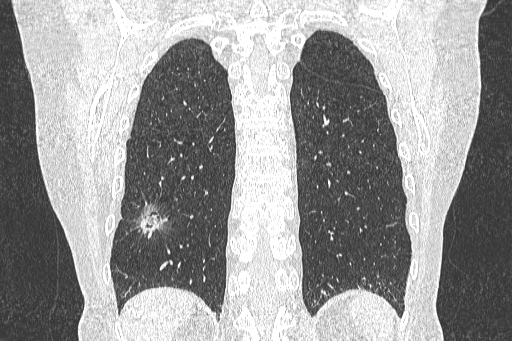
CT of the chest, coronal reformat, lung window (level -600, width 1500 HU).
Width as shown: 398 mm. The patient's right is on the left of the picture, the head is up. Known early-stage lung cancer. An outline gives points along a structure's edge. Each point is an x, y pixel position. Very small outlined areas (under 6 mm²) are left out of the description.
- Findings: Nodule in the lower right lung, surrounded by aerated lung, about 28 by 22 mm in this plane.
- Position: Its edge follows 153,203 159,203 160,214 166,217 166,223 162,223 157,233 154,233 152,237 149,237 144,232 144,230 140,228 139,217 143,213 144,206 151,206.
- Impression: This is the known early-stage lung cancer.